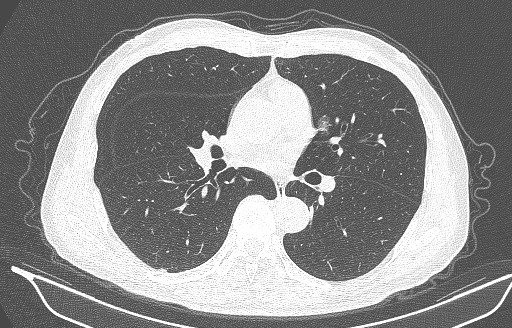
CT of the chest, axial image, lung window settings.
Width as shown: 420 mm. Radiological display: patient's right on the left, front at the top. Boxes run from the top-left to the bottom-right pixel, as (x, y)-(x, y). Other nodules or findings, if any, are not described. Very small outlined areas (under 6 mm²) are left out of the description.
- Findings: Nodule within the mid left lung, with aerated lung around it, about 18 by 13 mm in this plane.
- Position: (318, 115)-(331, 135).
- Impression: Suspicious for primary lung cancer.